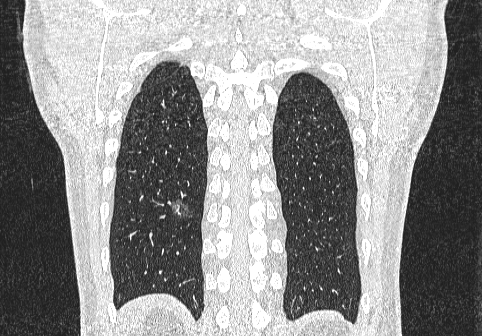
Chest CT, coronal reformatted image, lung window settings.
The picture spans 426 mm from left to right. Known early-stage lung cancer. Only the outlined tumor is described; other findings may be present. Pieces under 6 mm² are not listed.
Findings: A nodule is seen in the lower right lung, surrounded by aerated lung; it measures about 21 by 19 mm here.
Summary: This is the known early-stage lung cancer.